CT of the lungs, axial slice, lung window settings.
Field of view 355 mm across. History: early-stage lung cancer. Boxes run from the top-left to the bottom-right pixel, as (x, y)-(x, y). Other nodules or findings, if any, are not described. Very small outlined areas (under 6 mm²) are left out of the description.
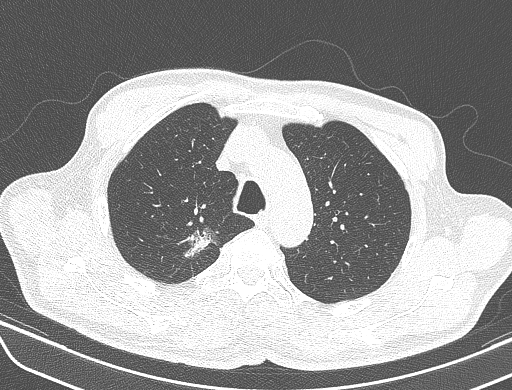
FINDINGS: There is a mass within the upper right lung, with aerated lung around it, measuring about 30 by 18 mm on this slice. It lies within (182, 227)-(218, 260).
IMPRESSION: In keeping with the known early-stage lung cancer.